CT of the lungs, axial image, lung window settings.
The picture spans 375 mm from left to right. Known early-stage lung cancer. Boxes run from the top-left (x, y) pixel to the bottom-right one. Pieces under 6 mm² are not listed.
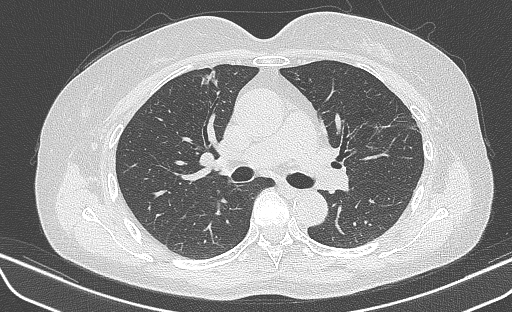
On this image: There is a nodule within the right lung, with aerated lung around it, anteriorly, measuring about 1.5 x 1.4 cm on this slice. It lies within (201, 70) to (219, 86).
Impression: This is the known early-stage lung cancer.